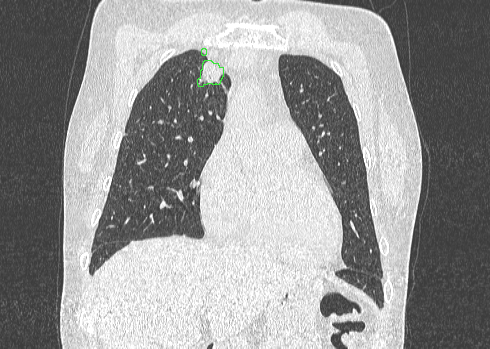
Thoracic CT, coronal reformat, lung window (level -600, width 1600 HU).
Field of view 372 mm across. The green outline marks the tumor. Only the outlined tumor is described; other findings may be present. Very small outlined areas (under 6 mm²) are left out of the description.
On this image: The outlined tumor is cut in two separate parts on this plane. The tumor lies in the upper right lung. Part 1 measures about 2.2 x 2.0 cm. Part 2 measures about 5 by 3 mm.
Conclusion: Suspicious for primary lung cancer.